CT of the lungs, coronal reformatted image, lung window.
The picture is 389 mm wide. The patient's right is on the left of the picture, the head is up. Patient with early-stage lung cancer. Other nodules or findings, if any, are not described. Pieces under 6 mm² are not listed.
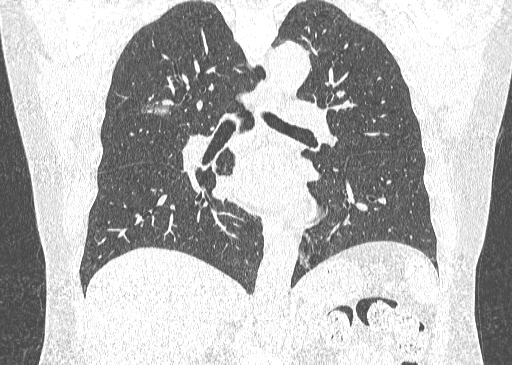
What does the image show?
There is a nodule in the right lung, surrounded by aerated lung, measuring about 24 by 16 mm on this plane. In keeping with the known early-stage lung cancer.